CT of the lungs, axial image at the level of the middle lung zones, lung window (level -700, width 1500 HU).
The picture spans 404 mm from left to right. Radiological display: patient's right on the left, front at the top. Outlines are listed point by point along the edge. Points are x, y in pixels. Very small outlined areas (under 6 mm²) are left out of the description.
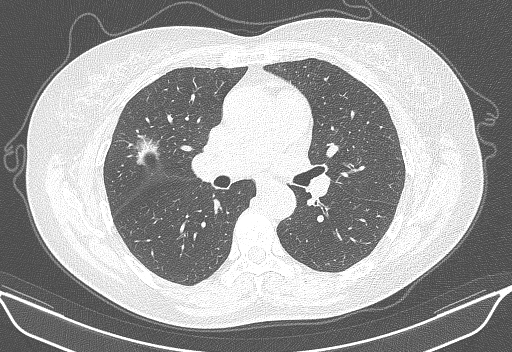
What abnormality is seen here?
There is a nodule within the mid right lung, with aerated lung around it, measuring about 26 x 23 mm on this slice. Concerning for primary lung cancer.
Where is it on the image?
Its outline runs through 140,137 148,137 150,141 152,139 156,139 160,145 161,149 160,151 162,154 157,157 156,163 153,166 149,166 146,168 144,166 145,164 143,162 139,163 137,161 136,152 133,149 132,145 136,142 136,139.